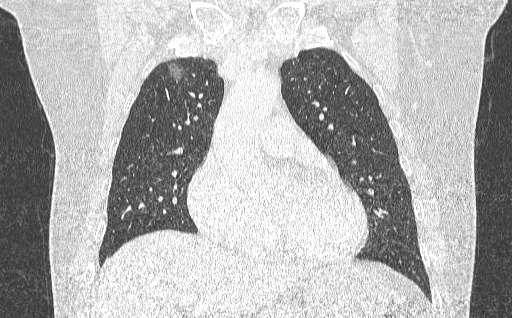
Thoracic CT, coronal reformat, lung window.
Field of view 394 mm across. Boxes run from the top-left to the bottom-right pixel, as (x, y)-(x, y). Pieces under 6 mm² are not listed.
Description: There is a nodule in the upper right lung, surrounded by aerated lung, measuring about 18 by 15 mm on this plane. Position: (168, 61)-(185, 82).
Impression: Suspicious for primary lung cancer.